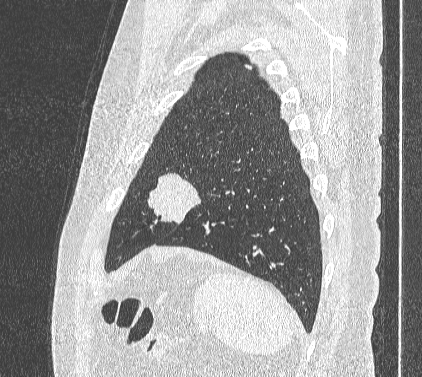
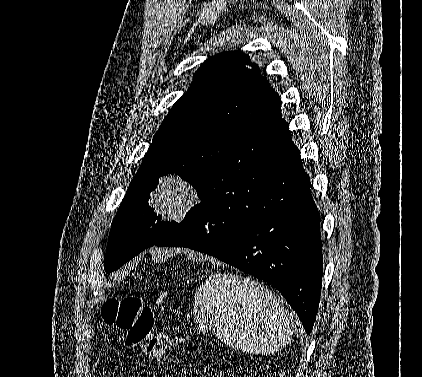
Chest CT, sagittal reconstruction through the left lung, shown in a lung window and a soft-tissue window.
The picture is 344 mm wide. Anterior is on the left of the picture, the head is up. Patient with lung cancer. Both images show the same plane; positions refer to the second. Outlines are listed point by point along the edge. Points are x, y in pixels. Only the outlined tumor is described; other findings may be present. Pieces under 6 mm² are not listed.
There is a solid mass in the left lung, surrounded by aerated lung, measuring about 4.6 x 4.5 cm on this plane. It has a median attenuation of about 25 HU. Its edge follows (169, 168) (175, 169) (178, 174) (183, 174) (191, 179) (193, 186) (198, 190) (201, 198) (200, 203) (195, 207) (190, 206) (190, 209) (179, 222) (169, 222) (166, 219) (160, 220) (159, 215) (153, 213) (147, 202) (147, 196) (153, 192) (158, 177). This is the known lung cancer.